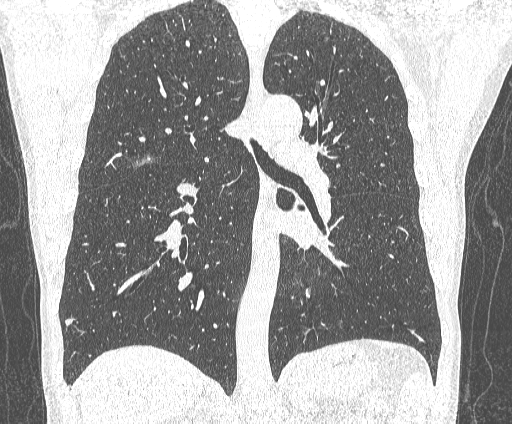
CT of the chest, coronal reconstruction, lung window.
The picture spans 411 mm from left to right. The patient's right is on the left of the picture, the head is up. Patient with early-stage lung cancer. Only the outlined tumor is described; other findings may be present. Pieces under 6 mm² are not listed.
Findings: Lesion in the mid right lung, surrounded by aerated lung, about 2.6 x 1.6 cm in this plane.
IMPRESSION: In keeping with the known early-stage lung cancer.